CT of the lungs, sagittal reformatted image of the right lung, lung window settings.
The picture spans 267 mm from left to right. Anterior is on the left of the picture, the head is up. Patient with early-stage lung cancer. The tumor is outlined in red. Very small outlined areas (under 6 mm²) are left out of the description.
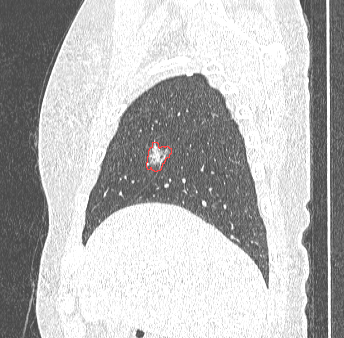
- Findings: Nodule in the right lung, surrounded by aerated lung, about 2.3 x 1.9 cm in this plane.
- Impression: In keeping with the known early-stage lung cancer.